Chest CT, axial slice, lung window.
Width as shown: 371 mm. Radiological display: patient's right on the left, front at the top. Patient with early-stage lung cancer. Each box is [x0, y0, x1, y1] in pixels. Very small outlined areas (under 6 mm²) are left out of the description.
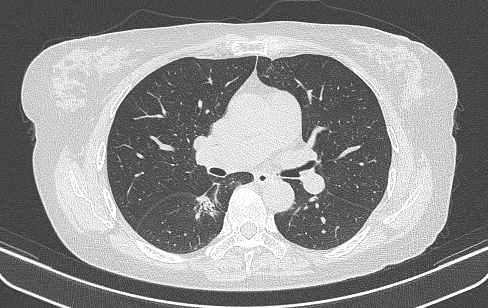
{"findings": "The outlined tumor is cut in two separate parts on this slice. The tumor lies in the mid right lung, toward the back. Part 1 measures about 2.5 x 2.2 cm. Part 2 measures about 5 by 4 mm.", "position": "Part 1. Location on the image: [192, 190, 220, 220]. Part 2. It lies within [217, 189, 222, 192].", "impression": "This is the known early-stage lung cancer."}